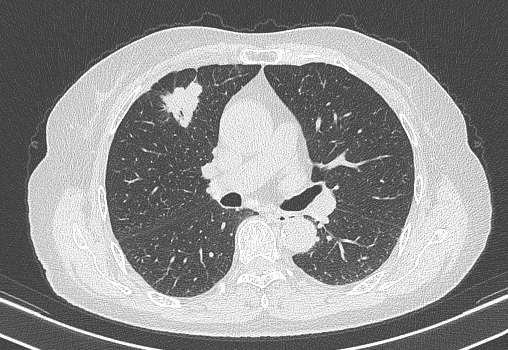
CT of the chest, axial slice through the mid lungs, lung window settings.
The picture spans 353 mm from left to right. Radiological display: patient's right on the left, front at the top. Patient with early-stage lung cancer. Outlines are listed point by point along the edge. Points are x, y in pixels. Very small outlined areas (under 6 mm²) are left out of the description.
There is a solid mass within the mid right lung, with aerated lung around it, anteriorly, measuring about 33 by 28 mm on this slice. Its outline runs through 190,83 199,83 201,85 201,96 199,99 201,102 198,105 198,108 195,113 193,114 190,125 183,126 174,117 173,112 163,109 161,107 161,98 164,95 166,96 168,92 173,91 177,86 187,86. This is the known early-stage lung cancer.